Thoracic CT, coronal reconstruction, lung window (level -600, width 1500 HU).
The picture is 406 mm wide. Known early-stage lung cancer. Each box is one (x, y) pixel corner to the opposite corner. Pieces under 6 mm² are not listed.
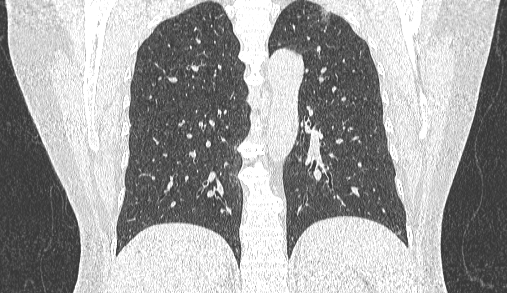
On this image: There is a nodule in the upper left lung, measuring about 17 by 13 mm on this plane. Position: (315, 10) to (333, 26).
Summary: This is the known early-stage lung cancer.